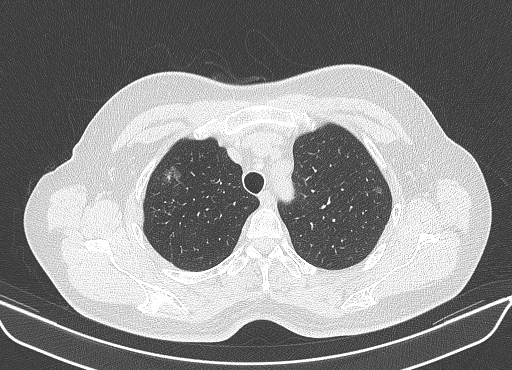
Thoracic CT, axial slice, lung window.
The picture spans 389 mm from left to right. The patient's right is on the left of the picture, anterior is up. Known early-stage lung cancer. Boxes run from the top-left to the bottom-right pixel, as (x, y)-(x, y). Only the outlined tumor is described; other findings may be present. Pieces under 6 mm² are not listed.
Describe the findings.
A nodule is seen within the upper right lung, with aerated lung around it; it measures about 1.4 x 1.3 cm here. This is the known early-stage lung cancer.
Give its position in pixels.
Location on the image: (163, 167)-(180, 183).